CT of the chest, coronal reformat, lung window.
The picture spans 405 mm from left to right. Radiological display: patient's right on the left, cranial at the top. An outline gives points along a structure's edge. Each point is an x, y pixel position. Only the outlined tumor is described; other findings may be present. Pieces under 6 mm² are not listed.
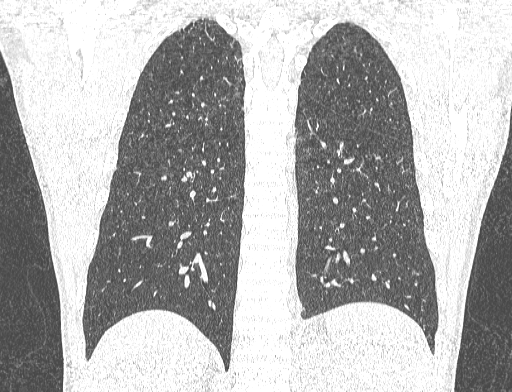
{"findings": "There is a nodule within the lower left lung, measuring about 8 by 5 mm on this plane. This plane passes near the tumor's edge.", "position": "Its outline runs through 419,226 422,228 422,230 419,230 418,232 414,232 414,229 418,228."}